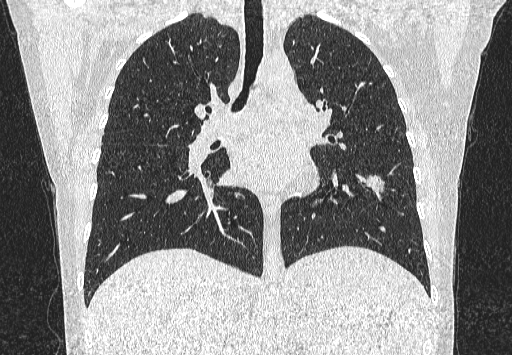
Chest CT, coronal reformat, lung window (level -500, width 1400 HU).
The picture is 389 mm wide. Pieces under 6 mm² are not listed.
A solid nodule is seen within the left lung, with aerated lung around it; it measures about 20 x 15 mm here. Suspicious for primary lung cancer.